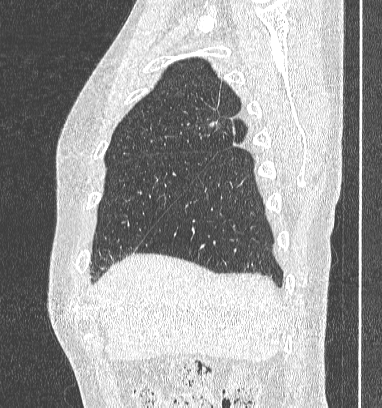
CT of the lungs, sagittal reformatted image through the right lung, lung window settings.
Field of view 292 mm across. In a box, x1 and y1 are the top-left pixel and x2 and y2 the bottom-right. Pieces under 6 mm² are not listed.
On this image: This plane shows a nodule within the mid right lung, with aerated lung around it, about 10 by 9 mm. This plane passes near the tumor's edge. Its bounding box is x1=208 y1=120 x2=219 y2=130.